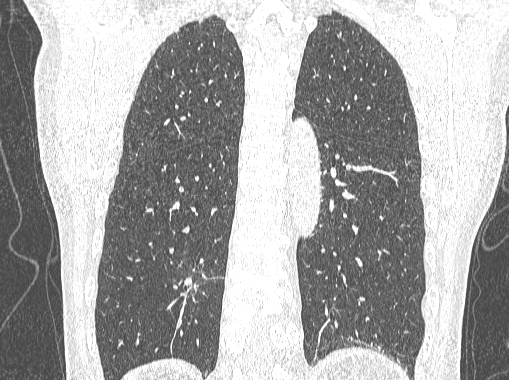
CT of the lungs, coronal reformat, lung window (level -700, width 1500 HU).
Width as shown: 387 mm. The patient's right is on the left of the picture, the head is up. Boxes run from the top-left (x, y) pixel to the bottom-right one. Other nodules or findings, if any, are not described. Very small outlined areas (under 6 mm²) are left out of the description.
FINDINGS: Nodule in the lower right lung, surrounded by aerated lung, about 13 x 9 mm in this plane. Only the margin of the tumor lies in this plane. Its bounding box is (184, 276) to (195, 291).